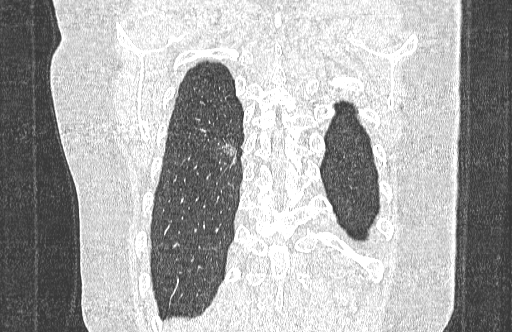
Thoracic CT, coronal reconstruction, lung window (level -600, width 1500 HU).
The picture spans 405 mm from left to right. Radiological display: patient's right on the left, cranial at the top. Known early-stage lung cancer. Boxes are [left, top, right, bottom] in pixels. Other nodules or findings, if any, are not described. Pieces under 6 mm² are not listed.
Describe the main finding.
A lesion is seen within the mid right lung, with aerated lung around it; it measures about 10 by 9 mm here. This plane passes near the tumor's edge.
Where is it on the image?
Position: [224, 144, 232, 154].